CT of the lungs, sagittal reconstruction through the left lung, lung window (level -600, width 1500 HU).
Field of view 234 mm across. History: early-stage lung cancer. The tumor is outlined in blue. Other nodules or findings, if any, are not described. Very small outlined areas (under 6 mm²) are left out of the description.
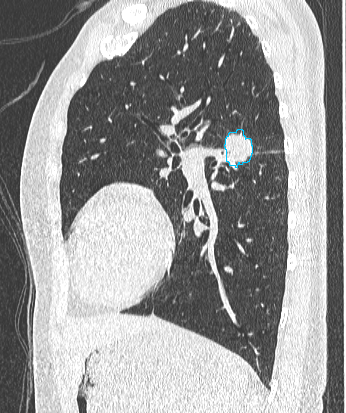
This plane shows a solid nodule in the mid left lung, surrounded by aerated lung, posteriorly, about 25 x 19 mm. This is the known early-stage lung cancer.